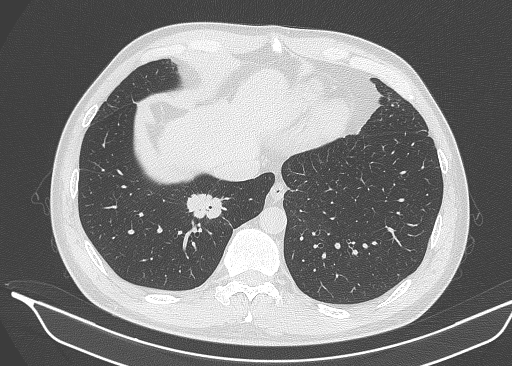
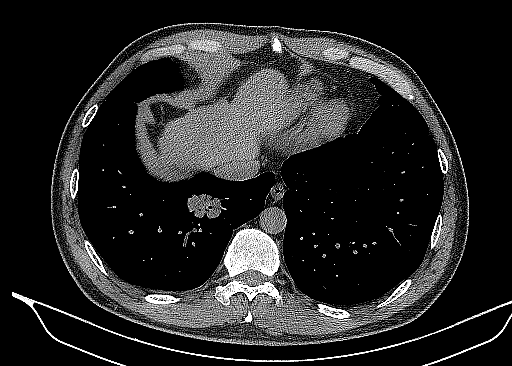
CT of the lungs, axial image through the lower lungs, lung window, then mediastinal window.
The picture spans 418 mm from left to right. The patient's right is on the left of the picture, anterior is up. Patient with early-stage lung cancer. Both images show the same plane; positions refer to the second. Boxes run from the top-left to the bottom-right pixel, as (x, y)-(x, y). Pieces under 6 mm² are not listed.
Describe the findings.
This slice shows a solid mass within the lower right lung, about 34 x 22 mm. This is the known early-stage lung cancer.
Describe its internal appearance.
It has a median density of about 10 HU.
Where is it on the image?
Its bounding box is (185, 192)-(225, 218).